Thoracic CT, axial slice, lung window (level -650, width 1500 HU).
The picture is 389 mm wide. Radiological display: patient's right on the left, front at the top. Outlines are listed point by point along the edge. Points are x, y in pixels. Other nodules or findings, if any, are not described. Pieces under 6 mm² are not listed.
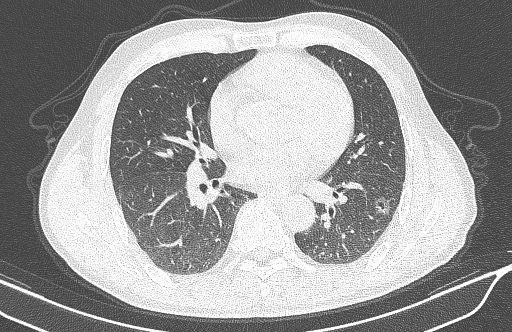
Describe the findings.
Nodule in the left lung, surrounded by aerated lung, posteriorly, about 17 x 14 mm in this plane. Primary lung cancer should be considered.
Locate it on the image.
Outline: (380, 197) (383, 197) (385, 201) (387, 200) (389, 201) (388, 206) (390, 208) (390, 211) (386, 212) (382, 217) (377, 217) (373, 210) (374, 208) (373, 205) (374, 202) (378, 200).